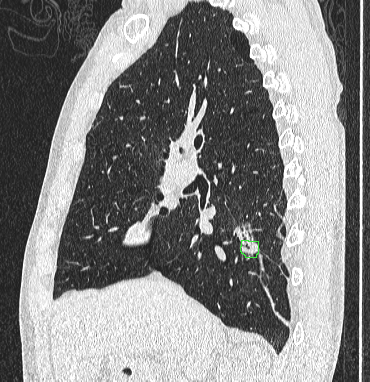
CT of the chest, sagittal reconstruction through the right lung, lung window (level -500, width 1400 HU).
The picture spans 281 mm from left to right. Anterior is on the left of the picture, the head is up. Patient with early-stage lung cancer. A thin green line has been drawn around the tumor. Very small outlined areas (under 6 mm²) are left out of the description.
{"findings": "This plane shows a solid nodule in the lower right lung, toward the back, about 1.6 x 1.4 cm.", "impression": "In keeping with the known early-stage lung cancer."}